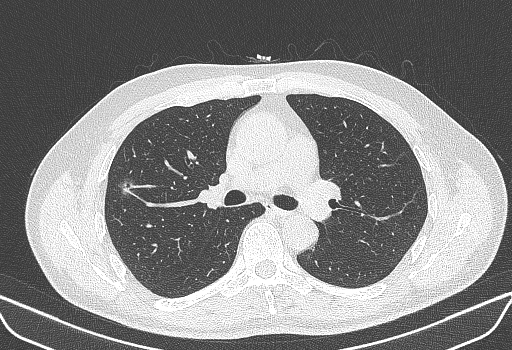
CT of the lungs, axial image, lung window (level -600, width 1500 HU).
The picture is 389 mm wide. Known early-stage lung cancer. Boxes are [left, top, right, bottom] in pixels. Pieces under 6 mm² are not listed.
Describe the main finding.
There is a nodule in the mid right lung, surrounded by aerated lung, measuring about 14 by 13 mm on this slice. This is the known early-stage lung cancer.
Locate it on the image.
Its bounding box is [118, 178, 134, 195].